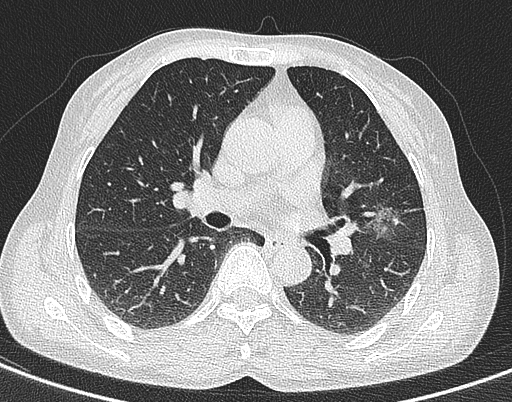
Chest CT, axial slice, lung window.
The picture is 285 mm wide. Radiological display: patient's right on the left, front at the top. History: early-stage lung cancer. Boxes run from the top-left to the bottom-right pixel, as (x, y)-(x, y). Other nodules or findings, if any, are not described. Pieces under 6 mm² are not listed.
{"findings": "Nodule within the mid left lung, with aerated lung around it, about 2.1 x 1.9 cm in this plane.", "position": "(368, 208)-(398, 241).", "impression": "In keeping with the known early-stage lung cancer."}